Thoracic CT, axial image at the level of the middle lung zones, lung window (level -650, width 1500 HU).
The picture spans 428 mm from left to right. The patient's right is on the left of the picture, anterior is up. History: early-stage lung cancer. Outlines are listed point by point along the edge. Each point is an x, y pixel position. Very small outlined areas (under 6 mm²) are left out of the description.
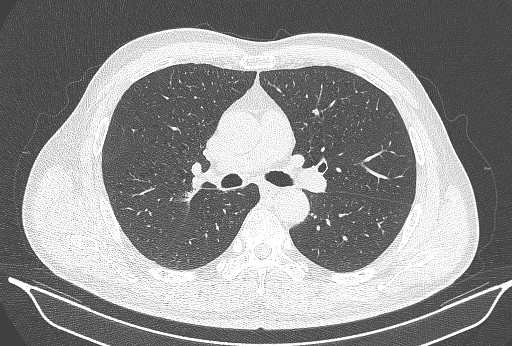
FINDINGS: There is a nodule in the mid right lung, surrounded by aerated lung, measuring about 15 x 10 mm on this slice. Outline: (190, 188) (197, 188) (199, 190) (199, 192) (195, 195) (196, 197) (194, 199) (190, 202) (187, 202) (185, 200) (185, 198) (188, 195) (188, 190).
Impression: In keeping with the known early-stage lung cancer.